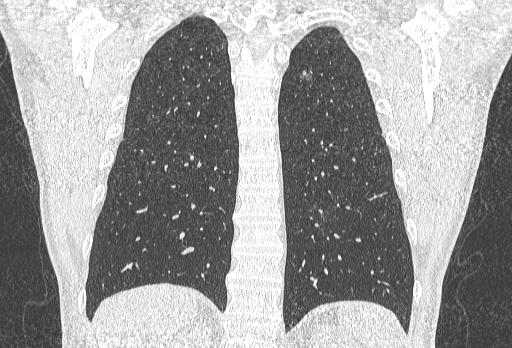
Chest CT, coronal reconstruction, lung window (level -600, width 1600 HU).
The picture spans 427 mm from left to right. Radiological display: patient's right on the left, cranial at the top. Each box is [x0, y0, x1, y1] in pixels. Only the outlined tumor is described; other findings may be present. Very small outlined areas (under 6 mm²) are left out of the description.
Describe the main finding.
A nodule is seen within the upper left lung, with aerated lung around it; it measures about 12 x 10 mm here. Suspicious for primary lung cancer.
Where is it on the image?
Position: [299, 73, 312, 83].